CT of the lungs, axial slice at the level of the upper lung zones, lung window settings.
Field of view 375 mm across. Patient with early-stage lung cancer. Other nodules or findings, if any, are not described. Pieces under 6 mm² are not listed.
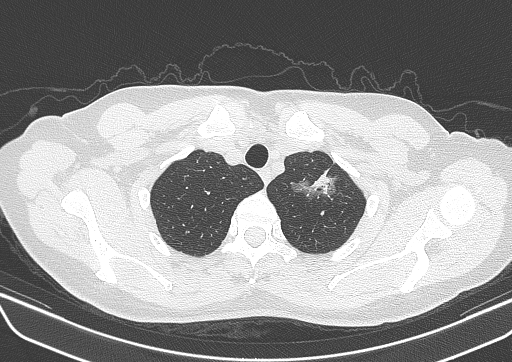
Findings: There is a mass in the upper left lung, measuring about 3.4 x 2.0 cm on this slice.
IMPRESSION: This is the known early-stage lung cancer.